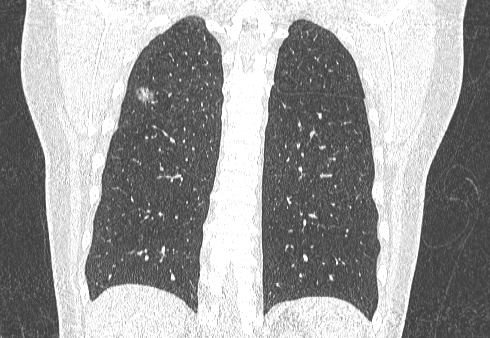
Thoracic CT, coronal reformat, lung window.
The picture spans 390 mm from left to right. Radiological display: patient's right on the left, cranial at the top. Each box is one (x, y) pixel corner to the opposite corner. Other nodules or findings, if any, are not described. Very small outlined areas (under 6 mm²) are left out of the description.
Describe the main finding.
This plane shows a nodule in the right lung, surrounded by aerated lung, about 18 x 16 mm. Concerning for primary lung cancer.
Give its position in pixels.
Location on the image: (136, 84) to (153, 103).